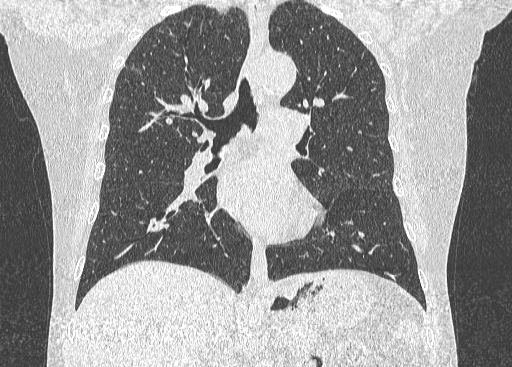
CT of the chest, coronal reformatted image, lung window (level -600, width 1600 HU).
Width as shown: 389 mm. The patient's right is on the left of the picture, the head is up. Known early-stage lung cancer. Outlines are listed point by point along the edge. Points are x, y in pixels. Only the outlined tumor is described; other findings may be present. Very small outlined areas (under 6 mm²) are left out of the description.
Findings: Nodule in the right lung, surrounded by aerated lung, about 8 by 5 mm in this plane. This plane passes near the tumor's edge. Its outline runs through (135, 68) (140, 72) (139, 77) (134, 73).